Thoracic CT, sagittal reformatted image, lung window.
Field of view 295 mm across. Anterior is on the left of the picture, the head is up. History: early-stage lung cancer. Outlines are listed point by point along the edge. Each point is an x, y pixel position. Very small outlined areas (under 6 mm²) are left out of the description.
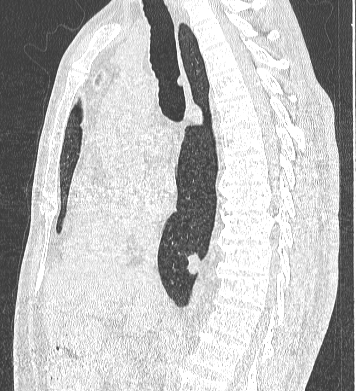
Description: This plane shows a solid nodule within the lower right lung, about 22 x 14 mm. Outline: (194, 251) (197, 252) (197, 254) (199, 256) (199, 260) (202, 262) (202, 266) (197, 269) (197, 273) (193, 274) (191, 276) (188, 273) (186, 264) (187, 263) (187, 256).
Conclusion: This is the known early-stage lung cancer.